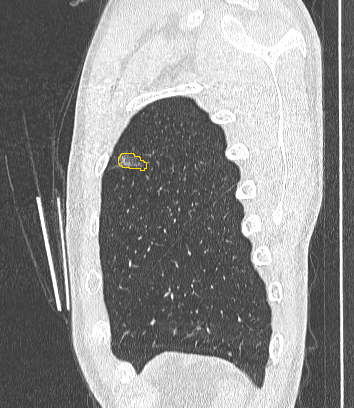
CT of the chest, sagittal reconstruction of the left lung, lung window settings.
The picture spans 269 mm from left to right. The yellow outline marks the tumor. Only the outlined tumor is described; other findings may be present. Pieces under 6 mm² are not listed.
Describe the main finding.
This plane shows a nodule within the mid left lung, with aerated lung around it, about 22 by 12 mm. Concerning for primary lung cancer.